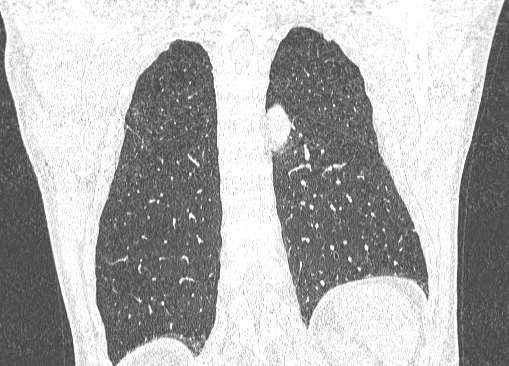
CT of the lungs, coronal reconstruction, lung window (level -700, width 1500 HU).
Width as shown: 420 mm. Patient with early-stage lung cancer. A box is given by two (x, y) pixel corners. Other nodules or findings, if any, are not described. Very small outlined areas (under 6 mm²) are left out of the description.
Findings: This plane shows a nodule in the right lung, surrounded by aerated lung, about 11 x 9 mm. Only the margin of the tumor lies in this plane. Its bounding box is (131, 104)-(142, 114).